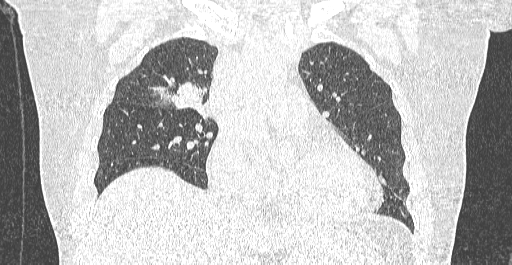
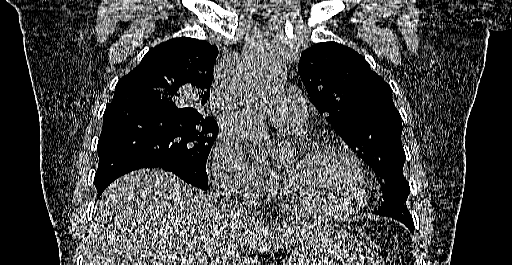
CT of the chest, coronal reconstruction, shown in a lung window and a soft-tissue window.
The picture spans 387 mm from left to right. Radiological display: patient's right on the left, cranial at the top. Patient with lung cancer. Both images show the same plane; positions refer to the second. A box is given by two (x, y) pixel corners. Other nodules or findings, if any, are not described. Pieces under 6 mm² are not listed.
{"findings": "Lesion within the mid right lung, about 2.3 x 2.2 cm in this plane. This plane passes near the tumor's edge.", "appearance": "It has a median density of about 35 HU.", "position": "It lies within (174, 82)-(201, 109)."}